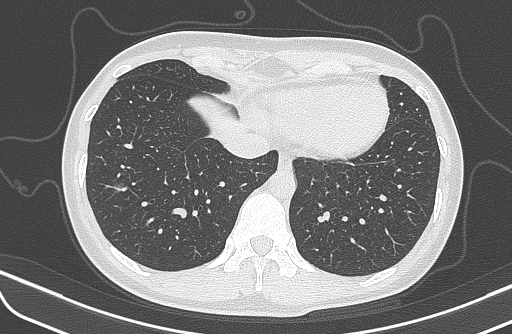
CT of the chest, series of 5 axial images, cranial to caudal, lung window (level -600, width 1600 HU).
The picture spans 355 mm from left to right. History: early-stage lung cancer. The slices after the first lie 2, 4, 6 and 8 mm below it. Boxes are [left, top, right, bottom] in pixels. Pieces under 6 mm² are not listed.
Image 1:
Nodule in the lower right lung, surrounded by aerated lung, about 11 x 8 mm in this plane. Its bounding box is [113, 181, 125, 193].
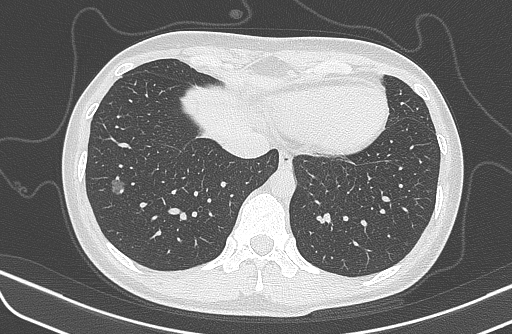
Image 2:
At this level it is about 12 by 10 mm. It lies within [111, 178, 125, 193].
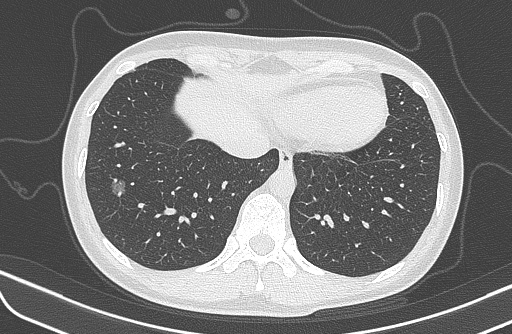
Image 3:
The pure ground-glass nodule measures about 13 by 11 mm here. It lies within [111, 178, 126, 195].
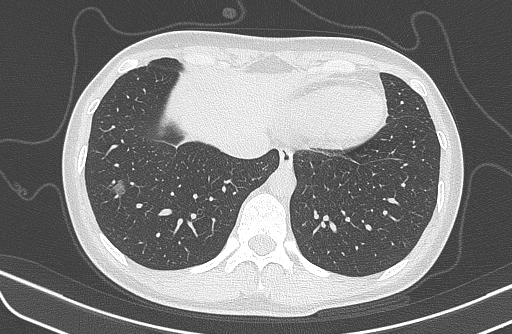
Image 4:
It measures about 1.2 x 1.0 cm on this slice. Location on the image: [113, 180, 126, 194].
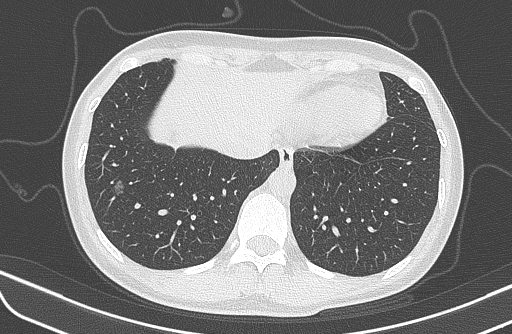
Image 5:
It measures about 10 by 8 mm on this slice. Location on the image: [114, 181, 125, 194].
Impression: Pure ground-glass nodule measuring 13 by 11 mm on its widest slice and 13 mm from top to bottom, volume about 0.79 mL. In keeping with the known early-stage lung cancer.